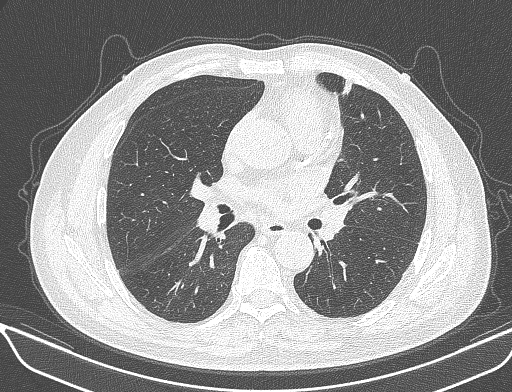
Chest CT, transverse slice, lung window settings.
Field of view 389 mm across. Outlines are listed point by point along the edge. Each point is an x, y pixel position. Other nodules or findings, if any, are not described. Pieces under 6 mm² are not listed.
Nodule in the mid left lung, anteriorly, about 16 x 9 mm in this plane. This slice lies near the lower end of the tumor. Its edge follows (346, 80) (350, 81) (350, 85) (352, 88) (350, 90) (351, 93) (349, 96) (344, 99) (342, 97) (344, 93) (341, 91) (341, 88).